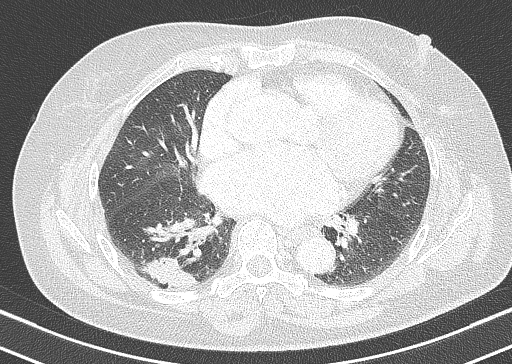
CT of the lungs, axial image, lung window.
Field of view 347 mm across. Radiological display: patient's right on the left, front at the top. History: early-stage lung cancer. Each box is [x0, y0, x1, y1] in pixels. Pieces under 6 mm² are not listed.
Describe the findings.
This slice shows a solid mass in the right lung, posteriorly, about 36 x 22 mm. In keeping with the known early-stage lung cancer.
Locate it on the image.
It lies within [144, 255, 195, 287].